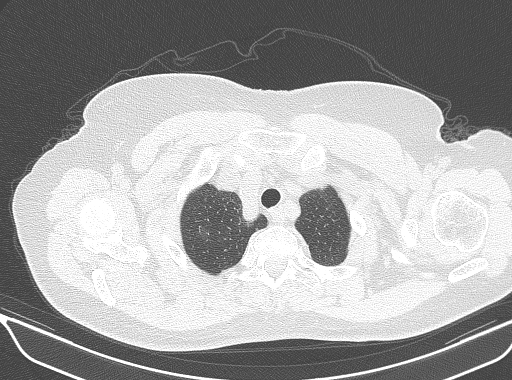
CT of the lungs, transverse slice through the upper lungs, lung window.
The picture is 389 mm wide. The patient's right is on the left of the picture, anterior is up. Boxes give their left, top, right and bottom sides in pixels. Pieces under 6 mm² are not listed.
Description: A nodule is seen in the upper right lung, surrounded by aerated lung; it measures about 9 x 8 mm here. The tumor is larger on the slices below. Position: left=197, top=227, right=206, bottom=238.